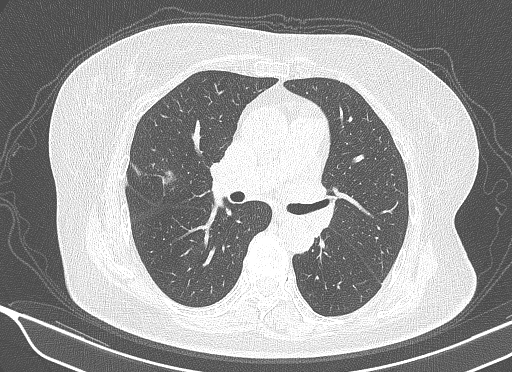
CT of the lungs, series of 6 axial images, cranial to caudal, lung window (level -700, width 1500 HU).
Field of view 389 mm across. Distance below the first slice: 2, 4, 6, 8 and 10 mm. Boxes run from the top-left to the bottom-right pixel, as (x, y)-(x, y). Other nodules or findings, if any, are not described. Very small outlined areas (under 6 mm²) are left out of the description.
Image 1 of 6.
This slice shows a nodule within the mid right lung, with aerated lung around it, about 11 by 10 mm. The tumor is larger on the slices below. It lies within (163, 170)-(174, 183).
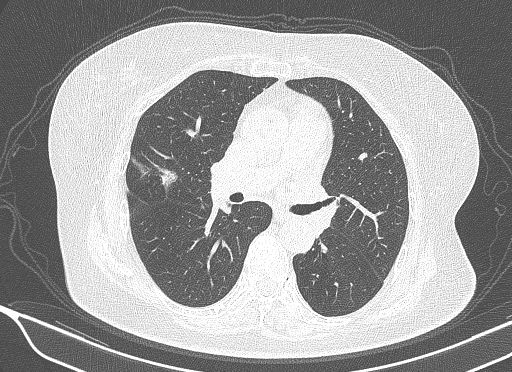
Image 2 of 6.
Two separate areas of tumor are outlined on this slice. The tumor lies in the mid right lung, surrounded by aerated lung. Part 1 measures about 17 x 14 mm. Part 2 measures about 7 by 6 mm. Part 1. Its bounding box is (159, 166)-(178, 186). Part 2. Position: (149, 168)-(157, 174).
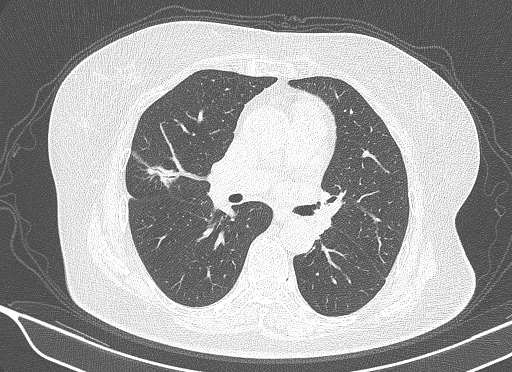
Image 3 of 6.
Solid nodule within the mid right lung, with aerated lung around it, about 25 by 16 mm in this plane.
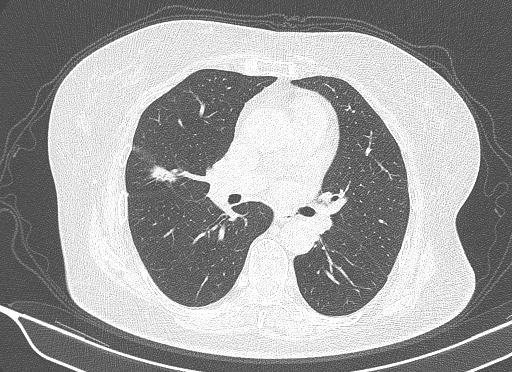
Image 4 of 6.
The solid nodule measures about 24 by 15 mm here.
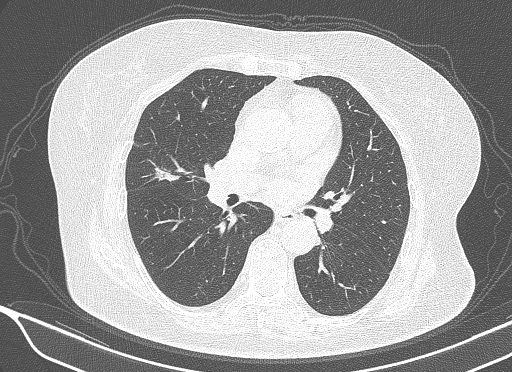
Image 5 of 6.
At this level it is about 2.4 x 1.2 cm.
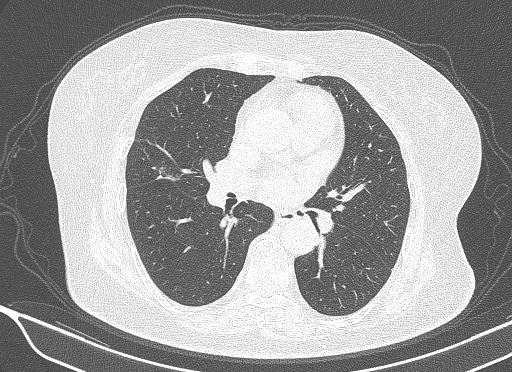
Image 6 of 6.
At this level it is about 1.8 x 1.2 cm.
Impression: Solid nodule measuring 25 x 16 mm on its widest slice and 14 mm from top to bottom, volume about 2.1 mL. Primary lung cancer should be considered.